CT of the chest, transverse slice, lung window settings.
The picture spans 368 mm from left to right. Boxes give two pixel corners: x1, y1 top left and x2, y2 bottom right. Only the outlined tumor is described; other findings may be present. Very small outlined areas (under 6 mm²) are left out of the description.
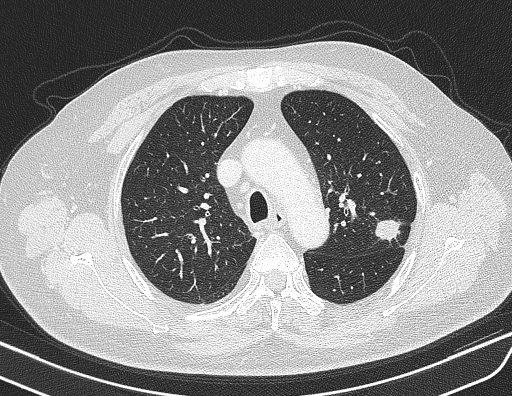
FINDINGS: There is a solid nodule in the left lung, surrounded by aerated lung, measuring about 1.9 x 1.7 cm on this slice. It lies within x1=375 y1=218 x2=399 y2=240.
Impression: Suspicious for primary lung cancer.